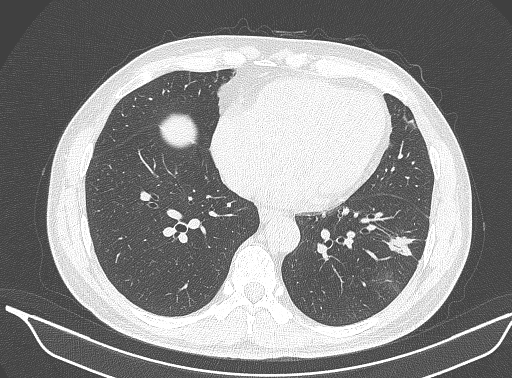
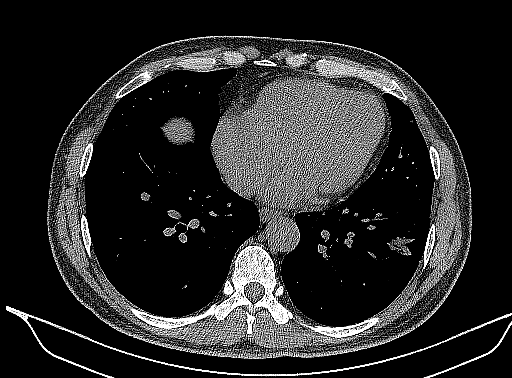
Chest CT, axial image, lung window, then mediastinal window.
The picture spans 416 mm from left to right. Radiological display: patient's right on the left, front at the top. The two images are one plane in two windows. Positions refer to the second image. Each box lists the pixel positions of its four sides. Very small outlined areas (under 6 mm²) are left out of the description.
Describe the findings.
This slice shows a solid nodule within the left lung, with aerated lung around it, about 23 x 20 mm. Concerning for primary lung cancer.
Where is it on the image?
It lies within left=388, top=233, right=412, bottom=257.